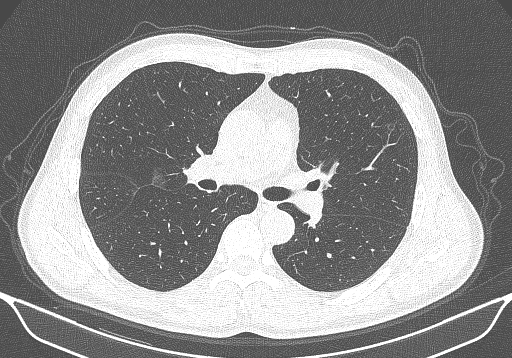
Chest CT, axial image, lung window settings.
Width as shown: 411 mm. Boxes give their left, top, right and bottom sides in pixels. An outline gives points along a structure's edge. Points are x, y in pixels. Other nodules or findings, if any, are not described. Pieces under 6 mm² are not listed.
- Findings: Two separate areas of tumor are outlined on this slice. The tumor lies in the mid right lung, surrounded by aerated lung. Part 1 measures about 10 by 7 mm. Part 2 measures about 4 by 4 mm. This slice lies near the lower end of the tumor.
- Position: Part 1. Its edge follows (156, 172) (158, 172) (160, 174) (159, 183) (155, 183) (154, 181) (154, 174). Part 2. Position: left=134, top=191, right=137, bottom=195.